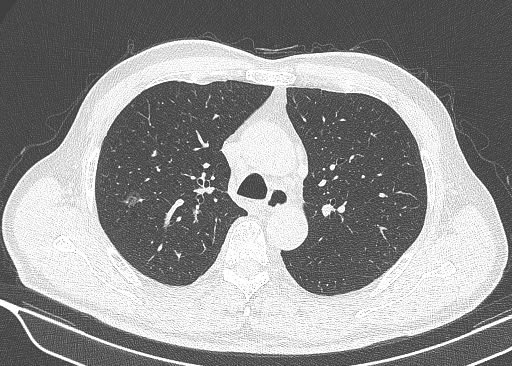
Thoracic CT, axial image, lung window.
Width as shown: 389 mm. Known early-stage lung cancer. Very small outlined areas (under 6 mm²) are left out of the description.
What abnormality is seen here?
Nodule in the right lung, surrounded by aerated lung, about 16 x 12 mm in this plane. This is the known early-stage lung cancer.